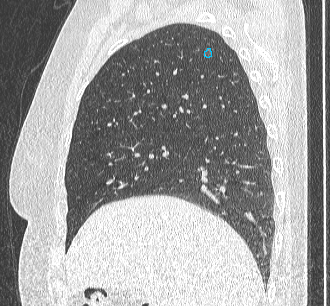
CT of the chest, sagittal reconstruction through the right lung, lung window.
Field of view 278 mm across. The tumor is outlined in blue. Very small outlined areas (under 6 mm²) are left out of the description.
This plane shows a nodule within the upper right lung, with aerated lung around it, toward the back, about 7 by 6 mm. Only the margin of the tumor lies in this plane.